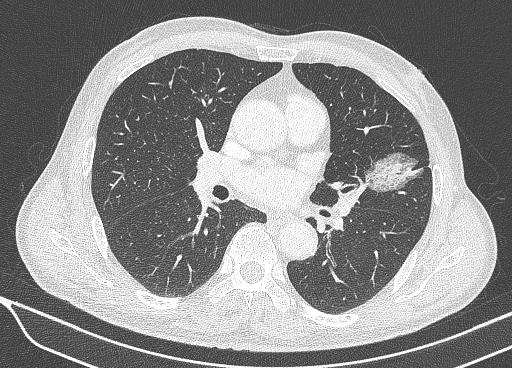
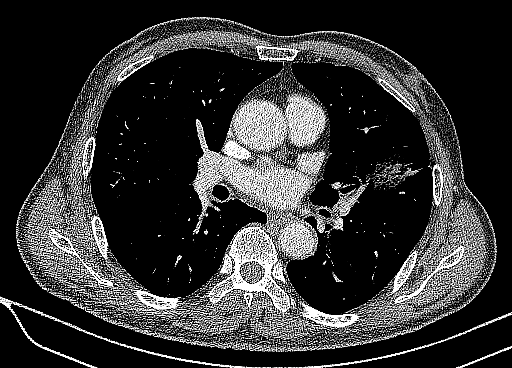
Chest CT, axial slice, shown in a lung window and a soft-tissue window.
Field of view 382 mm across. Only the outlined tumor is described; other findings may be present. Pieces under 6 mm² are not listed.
FINDINGS: A mass is seen in the mid left lung, surrounded by aerated lung; it measures about 44 by 29 mm here.
IMPRESSION: Concerning for primary lung cancer.